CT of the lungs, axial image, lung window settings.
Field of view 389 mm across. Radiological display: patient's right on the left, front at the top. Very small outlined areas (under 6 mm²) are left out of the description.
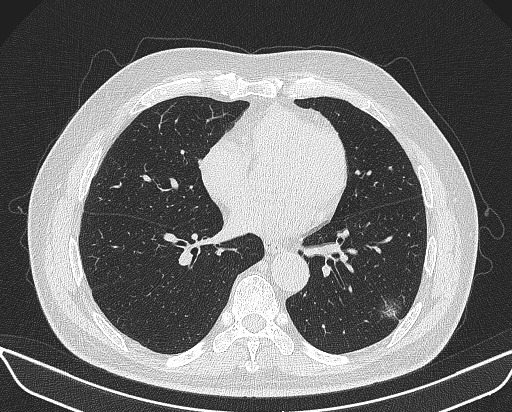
- Findings: This slice shows a nodule within the left lung, with aerated lung around it, toward the back, about 18 x 17 mm.
- Impression: Primary lung cancer should be considered.